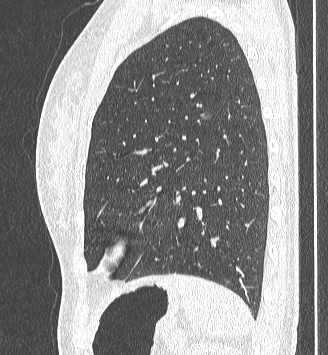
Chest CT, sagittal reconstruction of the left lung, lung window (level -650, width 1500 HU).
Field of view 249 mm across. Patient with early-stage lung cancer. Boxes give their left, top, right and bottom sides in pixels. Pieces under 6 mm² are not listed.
Nodule within the left lung, with aerated lung around it, about 7 x 5 mm in this plane. This plane passes near the tumor's edge. Location on the image: left=203, top=112, right=209, bottom=120.